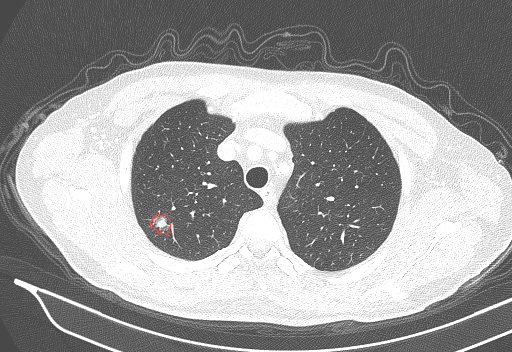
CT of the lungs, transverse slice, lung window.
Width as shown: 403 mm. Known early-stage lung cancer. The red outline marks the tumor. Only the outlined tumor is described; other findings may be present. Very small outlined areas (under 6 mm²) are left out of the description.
A nodule is seen within the upper right lung, with aerated lung around it, toward the back; it measures about 1.7 x 1.4 cm here. In keeping with the known early-stage lung cancer.